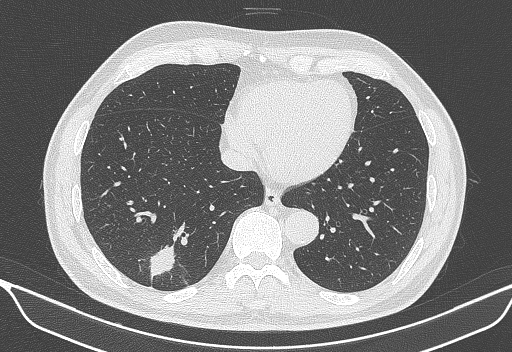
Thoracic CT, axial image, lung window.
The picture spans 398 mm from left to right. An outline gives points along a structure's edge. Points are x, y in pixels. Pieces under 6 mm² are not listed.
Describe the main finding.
There is a solid nodule within the lower right lung, with aerated lung around it, toward the back, measuring about 26 by 19 mm on this slice. Concerning for primary lung cancer.
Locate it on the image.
Outline: (168, 246) (171, 247) (174, 251) (172, 256) (174, 259) (173, 261) (174, 263) (169, 271) (167, 272) (163, 271) (156, 275) (151, 270) (150, 259) (157, 251) (164, 249).